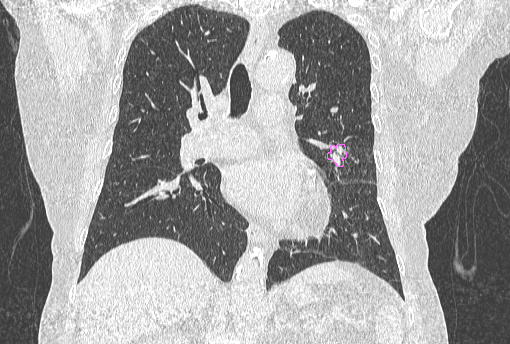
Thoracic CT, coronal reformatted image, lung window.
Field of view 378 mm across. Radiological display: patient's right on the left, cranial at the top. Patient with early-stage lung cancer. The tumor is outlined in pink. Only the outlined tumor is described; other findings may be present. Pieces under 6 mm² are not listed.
On this image: A solid nodule is seen in the mid left lung, surrounded by aerated lung; it measures about 1.6 x 1.5 cm here.
Impression: In keeping with the known early-stage lung cancer.